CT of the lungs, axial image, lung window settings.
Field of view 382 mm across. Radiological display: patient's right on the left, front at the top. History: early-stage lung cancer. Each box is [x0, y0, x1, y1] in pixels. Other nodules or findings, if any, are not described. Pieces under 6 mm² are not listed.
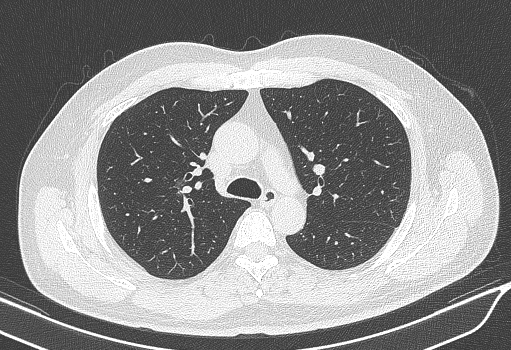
{"findings": "There is a nodule in the right lung, surrounded by aerated lung, measuring about 1.5 x 1.1 cm on this slice.", "position": "Its bounding box is [169, 180, 185, 196].", "impression": "This is the known early-stage lung cancer."}